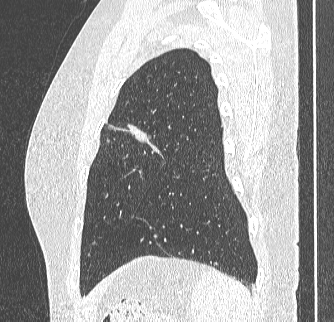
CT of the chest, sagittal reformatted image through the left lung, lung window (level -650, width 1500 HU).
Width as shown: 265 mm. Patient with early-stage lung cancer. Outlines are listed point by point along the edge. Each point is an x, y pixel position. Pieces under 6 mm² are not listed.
On this image: There is a lesion in the mid left lung, surrounded by aerated lung, measuring about 2.7 x 1.4 cm on this plane. Outline: 127,122 135,125 136,127 140,127 146,134 150,134 150,139 145,143 138,142 138,139 134,134 127,133 126,131 124,131 123,133 120,133 119,131 120,127 124,127.
IMPRESSION: In keeping with the known early-stage lung cancer.